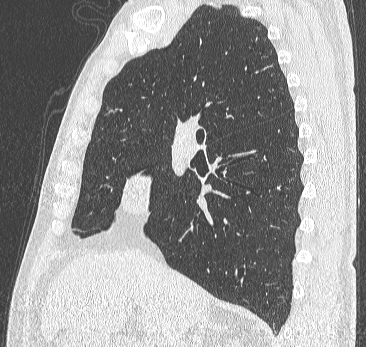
Thoracic CT, sagittal reconstruction of the right lung, lung window settings.
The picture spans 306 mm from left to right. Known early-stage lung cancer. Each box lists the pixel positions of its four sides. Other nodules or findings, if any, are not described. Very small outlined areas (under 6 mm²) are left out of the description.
There is a nodule in the upper right lung, measuring about 11 x 9 mm on this plane. Location on the image: left=212, top=4, right=223, bottom=13. This is the known early-stage lung cancer.